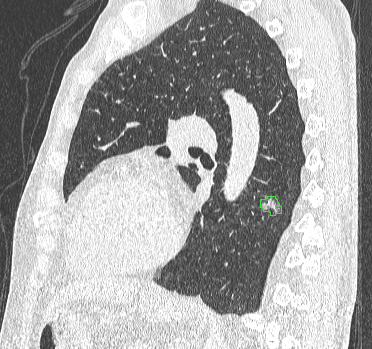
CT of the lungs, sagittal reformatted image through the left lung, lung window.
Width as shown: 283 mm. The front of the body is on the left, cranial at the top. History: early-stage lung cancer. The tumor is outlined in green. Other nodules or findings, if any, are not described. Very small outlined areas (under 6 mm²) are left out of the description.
This plane shows a nodule in the lower left lung, posteriorly, about 18 x 13 mm. This is the known early-stage lung cancer.